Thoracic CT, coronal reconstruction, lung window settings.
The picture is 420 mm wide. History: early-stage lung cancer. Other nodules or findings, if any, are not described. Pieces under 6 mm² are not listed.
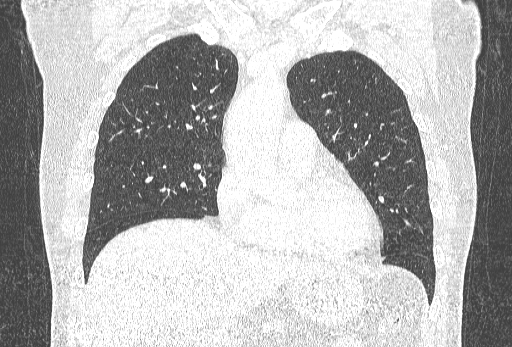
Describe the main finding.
This plane shows a nodule within the mid left lung, with aerated lung around it, about 17 by 10 mm. This is the known early-stage lung cancer.